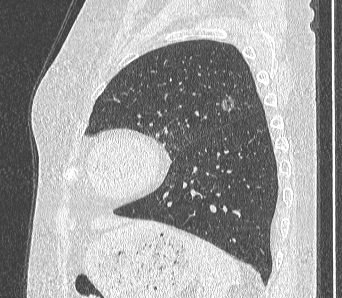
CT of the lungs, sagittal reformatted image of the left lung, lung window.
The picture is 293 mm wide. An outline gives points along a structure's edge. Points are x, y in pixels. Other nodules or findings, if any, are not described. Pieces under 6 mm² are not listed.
There is a nodule in the left lung, surrounded by aerated lung, toward the back, measuring about 15 x 11 mm on this plane. Its edge follows 226,96 230,96 234,99 233,109 231,109 227,112 224,111 222,107 222,102. Concerning for primary lung cancer.